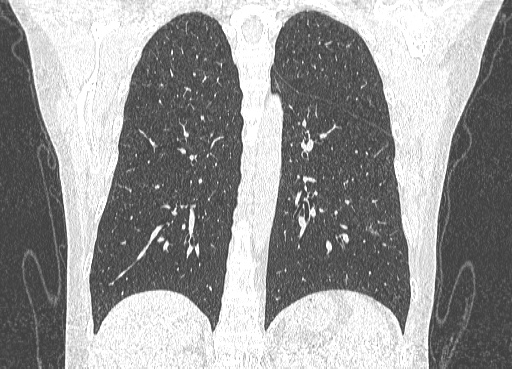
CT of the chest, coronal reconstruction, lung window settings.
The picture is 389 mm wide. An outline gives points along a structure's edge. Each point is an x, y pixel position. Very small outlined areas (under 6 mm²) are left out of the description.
Nodule in the lower left lung, surrounded by aerated lung, about 13 by 10 mm in this plane. Outline: (371, 222) (373, 224) (373, 229) (379, 230) (380, 232) (379, 236) (375, 236) (373, 232) (366, 231) (367, 226). Suspicious for primary lung cancer.